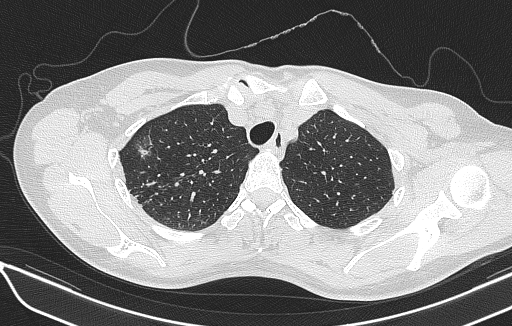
Chest CT, axial slice through the upper lungs, lung window.
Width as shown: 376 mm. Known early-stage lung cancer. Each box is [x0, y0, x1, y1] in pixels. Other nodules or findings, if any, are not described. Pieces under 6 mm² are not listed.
Nodule within the upper right lung, with aerated lung around it, about 1.3 x 1.3 cm in this plane. Location on the image: [136, 142, 152, 158]. In keeping with the known early-stage lung cancer.